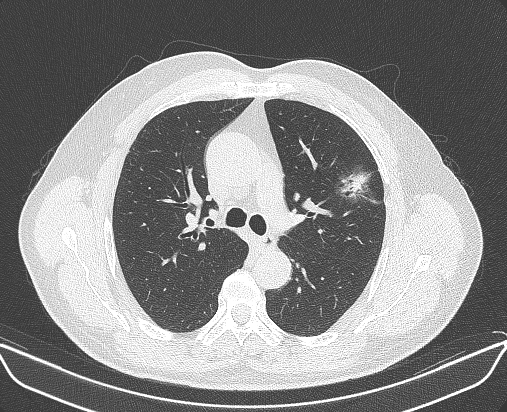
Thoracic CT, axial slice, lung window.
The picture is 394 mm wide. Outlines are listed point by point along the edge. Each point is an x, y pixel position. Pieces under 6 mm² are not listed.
Findings: There is a mass within the left lung, with aerated lung around it, measuring about 3.1 x 2.6 cm on this slice. Its edge follows 352,169 355,171 360,169 362,171 372,174 373,180 371,182 370,187 372,192 370,194 368,193 365,197 363,196 361,198 359,197 356,200 349,201 338,193 340,189 339,179 343,172 349,171.
IMPRESSION: Concerning for primary lung cancer.